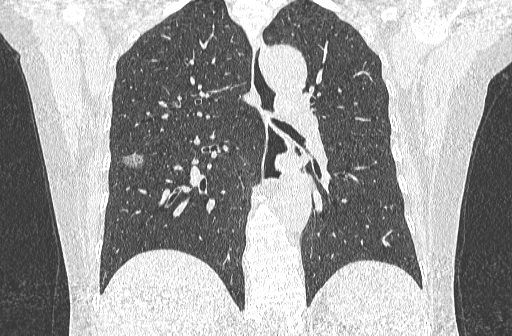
Chest CT, coronal reformat, lung window settings.
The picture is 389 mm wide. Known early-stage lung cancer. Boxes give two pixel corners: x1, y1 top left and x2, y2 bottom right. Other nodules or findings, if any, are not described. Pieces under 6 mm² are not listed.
- Findings: There is a nodule in the mid right lung, surrounded by aerated lung, measuring about 18 x 16 mm on this plane.
- Position: Its bounding box is x1=124 y1=153 x2=144 y2=170.
- Impression: In keeping with the known early-stage lung cancer.